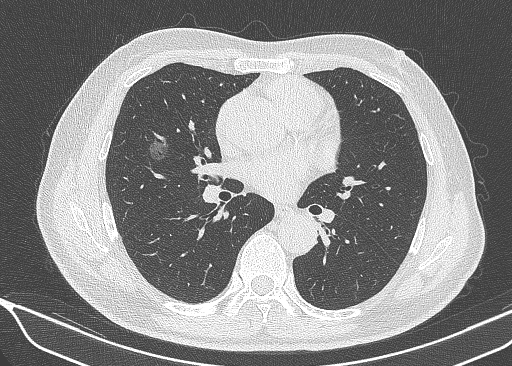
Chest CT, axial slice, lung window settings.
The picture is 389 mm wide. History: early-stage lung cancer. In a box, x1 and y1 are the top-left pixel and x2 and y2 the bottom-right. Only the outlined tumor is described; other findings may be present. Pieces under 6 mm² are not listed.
FINDINGS: There is a pure ground-glass nodule in the mid right lung, surrounded by aerated lung, measuring about 1.8 x 1.6 cm on this slice. Its bounding box is x1=149 y1=140 x2=168 y2=160.
Impression: In keeping with the known early-stage lung cancer.